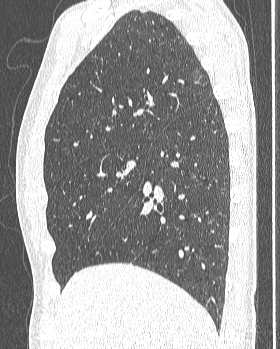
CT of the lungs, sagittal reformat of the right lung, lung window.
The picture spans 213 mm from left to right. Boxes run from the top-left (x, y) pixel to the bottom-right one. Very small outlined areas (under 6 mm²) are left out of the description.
Findings: Nodule in the upper right lung, posteriorly, about 11 by 9 mm in this plane. This plane passes near the tumor's edge. Location on the image: (194, 71) to (204, 83).